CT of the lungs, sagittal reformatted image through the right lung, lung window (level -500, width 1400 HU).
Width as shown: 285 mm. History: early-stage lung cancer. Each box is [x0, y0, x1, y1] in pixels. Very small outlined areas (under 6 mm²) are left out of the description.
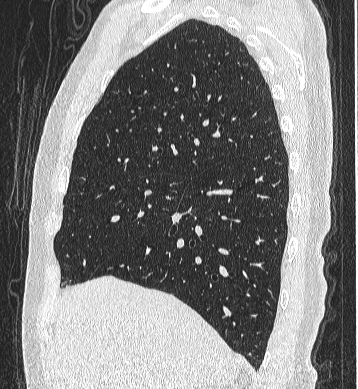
- Findings: This plane shows a nodule within the right lung, with aerated lung around it, about 17 by 10 mm. This plane passes near the tumor's edge.
- Position: Its bounding box is [178, 207, 196, 221].